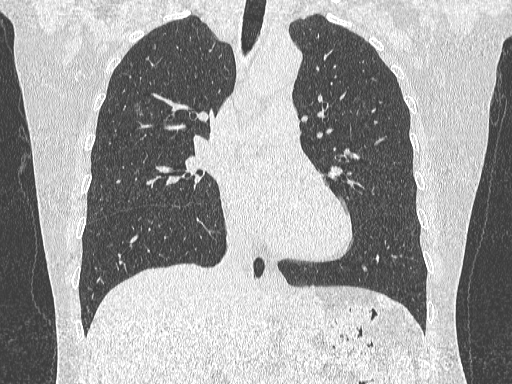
CT of the lungs, coronal reformatted image, lung window settings.
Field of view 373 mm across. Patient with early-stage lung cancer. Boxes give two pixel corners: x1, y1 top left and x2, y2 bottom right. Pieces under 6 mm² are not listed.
The outlined tumor is cut in two separate parts on this plane. The tumor lies in the right lung, surrounded by aerated lung. Part 1 measures about 11 x 7 mm. Part 2 measures about 4 x 3 mm. Part 1. Its bounding box is x1=133 y1=103 x2=142 y2=117. Part 2. It lies within x1=147 y1=108 x2=151 y2=112. This is the known early-stage lung cancer.